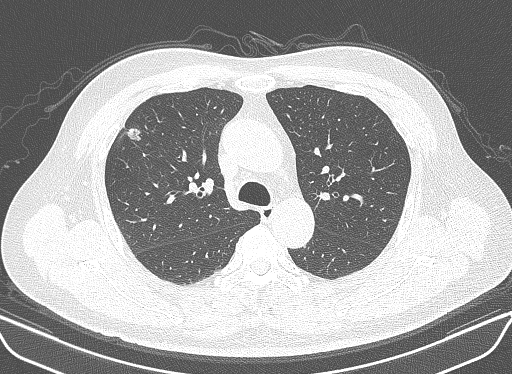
CT of the lungs, series of 5 axial images, cranial to caudal, lung window settings.
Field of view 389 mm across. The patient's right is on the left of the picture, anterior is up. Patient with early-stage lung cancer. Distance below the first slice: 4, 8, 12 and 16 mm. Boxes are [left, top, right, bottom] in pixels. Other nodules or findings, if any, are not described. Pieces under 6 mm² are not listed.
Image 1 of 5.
A nodule is seen within the right lung, with aerated lung around it, anteriorly; it measures about 16 by 12 mm here. Its bounding box is [125, 123, 143, 140].
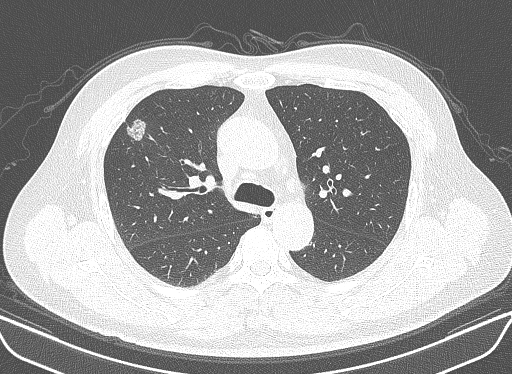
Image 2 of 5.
At this level it is about 1.8 x 1.8 cm. Its bounding box is [125, 119, 147, 141].
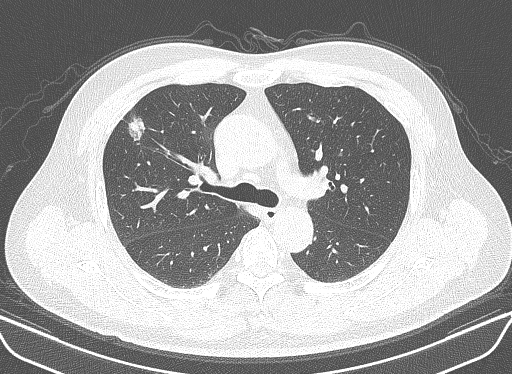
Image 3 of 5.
Nodule within the mid right lung, with aerated lung around it, toward the front, about 1.9 x 1.5 cm in this plane. Position: [128, 116, 146, 140].
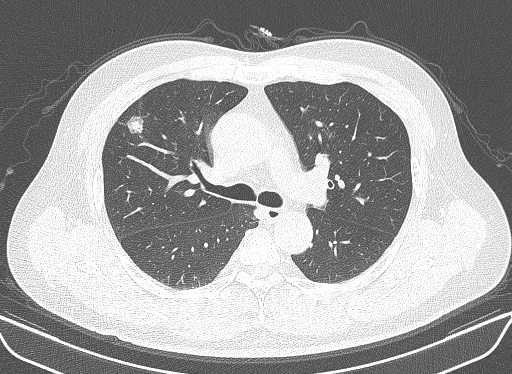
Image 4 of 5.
The nodule measures about 18 by 13 mm here. It lies within [128, 116, 143, 138].
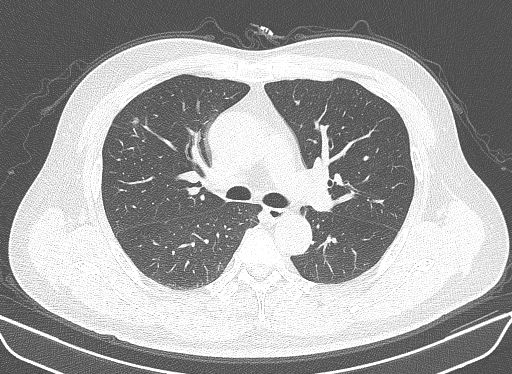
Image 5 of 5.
At this level it is about 10 by 7 mm. The tumor is larger on the slices above. Its bounding box is [132, 119, 140, 130].
IMPRESSION: Nodule measuring 19 x 15 mm on its widest slice and 22 mm from top to bottom, volume about 2.8 mL. This is the known early-stage lung cancer.